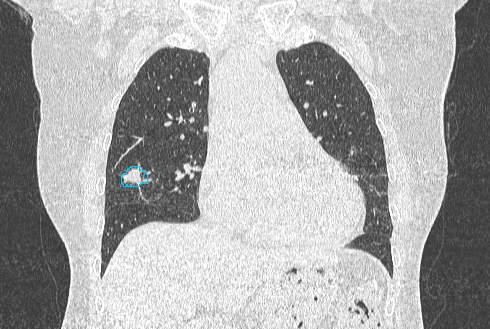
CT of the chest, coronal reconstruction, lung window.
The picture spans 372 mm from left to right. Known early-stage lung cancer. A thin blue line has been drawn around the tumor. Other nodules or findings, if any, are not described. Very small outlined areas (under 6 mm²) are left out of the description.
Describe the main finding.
A solid nodule is seen within the right lung, with aerated lung around it; it measures about 20 x 16 mm here. This is the known early-stage lung cancer.